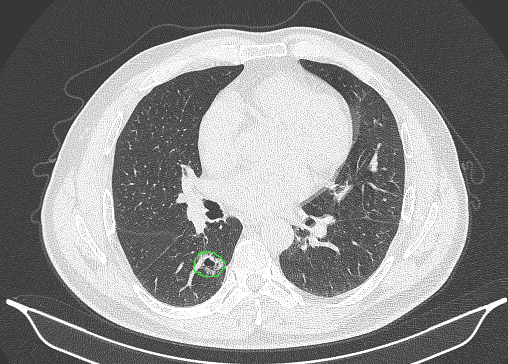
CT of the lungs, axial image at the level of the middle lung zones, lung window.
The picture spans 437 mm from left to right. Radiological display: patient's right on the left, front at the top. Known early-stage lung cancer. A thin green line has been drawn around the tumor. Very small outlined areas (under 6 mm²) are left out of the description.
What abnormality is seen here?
A nodule is seen within the mid right lung, posteriorly; it measures about 2.7 x 2.1 cm here. This is the known early-stage lung cancer.